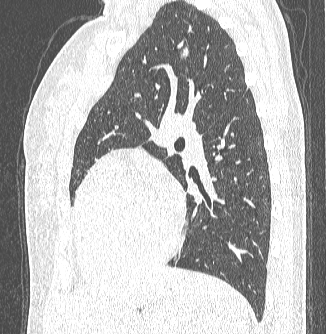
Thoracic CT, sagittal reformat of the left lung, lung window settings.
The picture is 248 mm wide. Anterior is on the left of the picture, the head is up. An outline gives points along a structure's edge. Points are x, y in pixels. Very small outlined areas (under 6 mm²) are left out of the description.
Nodule in the upper left lung, surrounded by aerated lung, about 13 by 10 mm in this plane. Outline: 184,45 190,45 191,54 189,54 187,58 180,58 180,49. Suspicious for primary lung cancer.